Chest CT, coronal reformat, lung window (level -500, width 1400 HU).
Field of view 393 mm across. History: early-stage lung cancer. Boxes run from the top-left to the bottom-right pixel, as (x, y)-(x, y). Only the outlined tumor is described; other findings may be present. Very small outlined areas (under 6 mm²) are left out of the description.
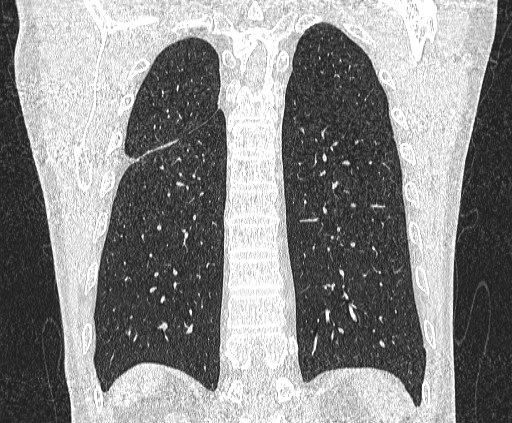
There is a nodule in the lower right lung, surrounded by aerated lung, measuring about 11 by 8 mm on this plane. This plane passes near the tumor's edge. Location on the image: (127, 326)-(137, 335).